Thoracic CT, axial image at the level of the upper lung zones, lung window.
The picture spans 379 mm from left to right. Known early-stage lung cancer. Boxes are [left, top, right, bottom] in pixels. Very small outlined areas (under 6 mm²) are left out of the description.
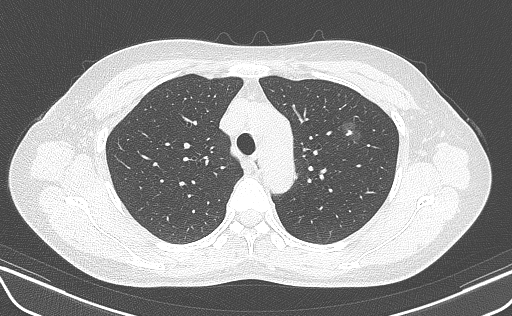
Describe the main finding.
This slice shows a nodule in the upper left lung, surrounded by aerated lung, about 1.8 x 1.2 cm. In keeping with the known early-stage lung cancer.
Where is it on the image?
Location on the image: [341, 121, 361, 139].